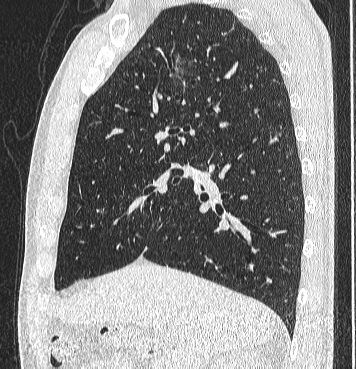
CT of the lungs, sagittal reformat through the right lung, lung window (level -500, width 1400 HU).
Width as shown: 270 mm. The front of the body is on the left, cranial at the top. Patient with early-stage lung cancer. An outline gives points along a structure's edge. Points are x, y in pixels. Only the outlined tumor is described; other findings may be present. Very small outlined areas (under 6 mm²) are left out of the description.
On this image: There is a pure ground-glass nodule within the upper right lung, with aerated lung around it, measuring about 23 x 16 mm on this plane. Outline: 174,57 183,58 183,67 185,68 185,79 179,82 178,85 176,86 172,85 172,80 169,77 171,71 169,67 169,62 171,62 172,58.
IMPRESSION: This is the known early-stage lung cancer.